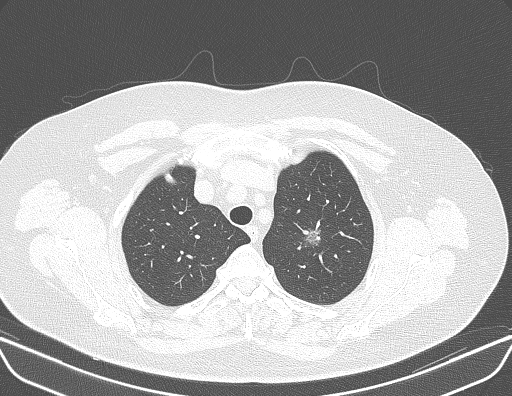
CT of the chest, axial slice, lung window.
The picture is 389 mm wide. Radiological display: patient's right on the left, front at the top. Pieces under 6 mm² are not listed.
FINDINGS: Nodule in the upper left lung, surrounded by aerated lung, about 2.0 x 1.5 cm in this plane.
Conclusion: Concerning for primary lung cancer.